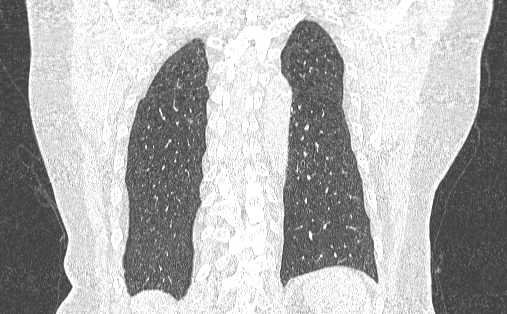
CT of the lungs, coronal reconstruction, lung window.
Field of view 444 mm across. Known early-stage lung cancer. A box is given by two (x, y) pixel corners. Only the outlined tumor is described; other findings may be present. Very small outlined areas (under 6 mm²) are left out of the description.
- Findings: A nodule is seen within the mid right lung, with aerated lung around it; it measures about 10 x 6 mm here.
- Position: It lies within (189, 118)-(199, 122).
- Impression: This is the known early-stage lung cancer.